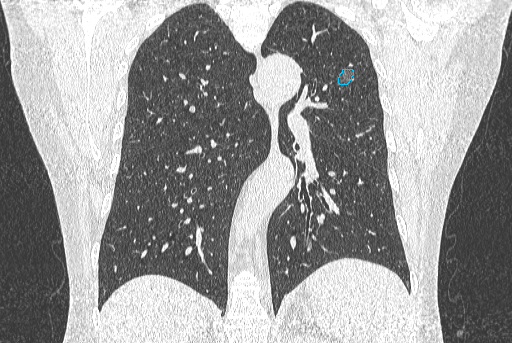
CT of the chest, coronal reformat, lung window settings.
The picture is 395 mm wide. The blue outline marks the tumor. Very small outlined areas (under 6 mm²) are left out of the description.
- Findings: Nodule within the upper left lung, with aerated lung around it, about 14 by 9 mm in this plane.
- Impression: Suspicious for primary lung cancer.